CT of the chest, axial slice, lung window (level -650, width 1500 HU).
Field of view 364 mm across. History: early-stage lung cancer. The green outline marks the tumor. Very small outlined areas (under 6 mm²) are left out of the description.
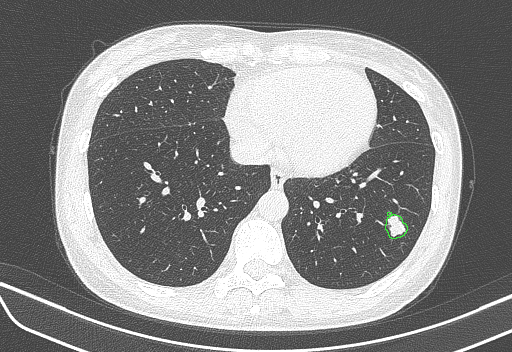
A solid nodule is seen within the lower left lung, with aerated lung around it, posteriorly; it measures about 16 x 15 mm here. In keeping with the known early-stage lung cancer.